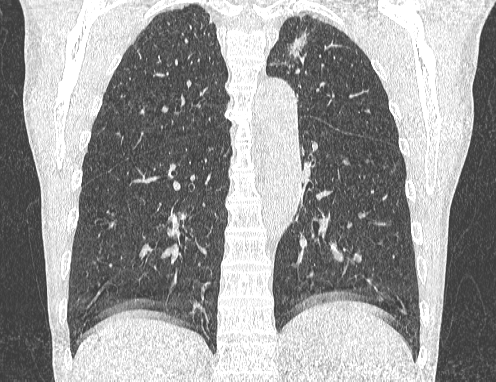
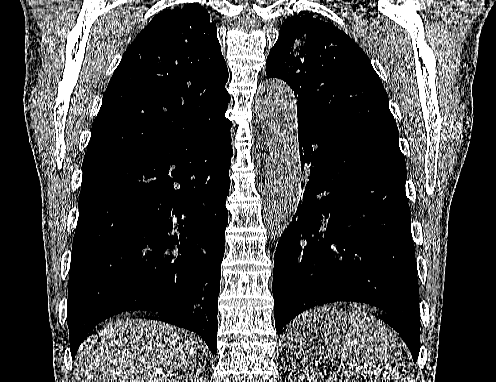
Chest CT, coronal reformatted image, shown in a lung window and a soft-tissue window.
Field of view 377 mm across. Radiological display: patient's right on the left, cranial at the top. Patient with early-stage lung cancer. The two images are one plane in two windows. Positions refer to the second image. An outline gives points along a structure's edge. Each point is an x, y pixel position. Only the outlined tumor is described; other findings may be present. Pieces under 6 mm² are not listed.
- Findings: A solid nodule is seen within the upper left lung; it measures about 23 by 14 mm here.
- Position: 302,33 304,33 305,37 305,44 304,48 302,49 302,52 298,55 298,57 288,57 286,46 287,43 293,42 295,38 299,34.
- Impression: In keeping with the known early-stage lung cancer.